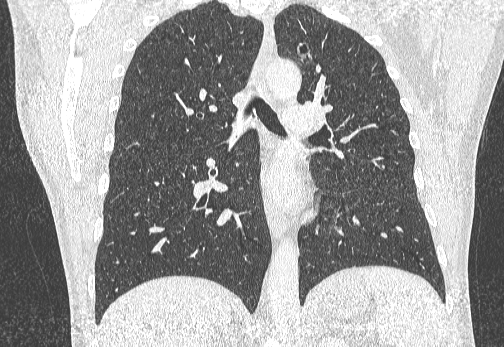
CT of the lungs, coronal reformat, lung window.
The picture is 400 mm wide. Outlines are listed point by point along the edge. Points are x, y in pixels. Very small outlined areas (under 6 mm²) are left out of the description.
Findings: A lesion is seen within the upper left lung; it measures about 1.4 x 1.3 cm here. This plane passes near the tumor's edge. Outline: (302, 42) (305, 42) (307, 44) (307, 46) (311, 52) (309, 56) (306, 56) (304, 58) (300, 58) (299, 56) (297, 56) (297, 53) (295, 52) (296, 45) (298, 43) (300, 44).